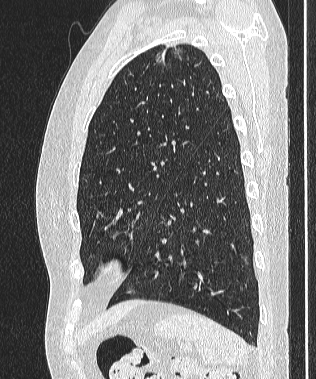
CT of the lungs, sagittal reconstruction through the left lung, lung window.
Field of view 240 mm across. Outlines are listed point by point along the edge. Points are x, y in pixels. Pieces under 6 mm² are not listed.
FINDINGS: This plane shows a nodule in the upper left lung, about 25 by 17 mm. Its outline runs through (172, 46) (184, 47) (185, 52) (180, 55) (180, 61) (170, 61) (167, 63) (167, 66) (157, 65) (157, 53) (159, 52) (160, 49) (171, 49).
Summary: Suspicious for primary lung cancer.